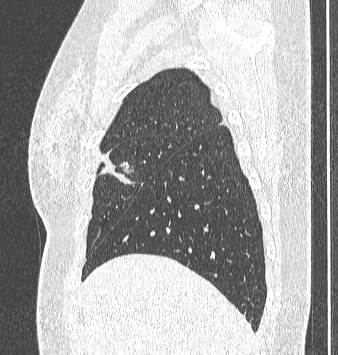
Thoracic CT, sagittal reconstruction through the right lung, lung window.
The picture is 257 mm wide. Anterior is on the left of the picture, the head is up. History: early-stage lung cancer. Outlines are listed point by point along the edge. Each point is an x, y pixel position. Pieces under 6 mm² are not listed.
Findings: This plane shows a nodule in the mid right lung, anteriorly, about 10 by 7 mm. Only the margin of the tumor lies in this plane. Its outline runs through (115, 171) (119, 171) (124, 176) (123, 181) (120, 181) (118, 177) (115, 177) (114, 175).